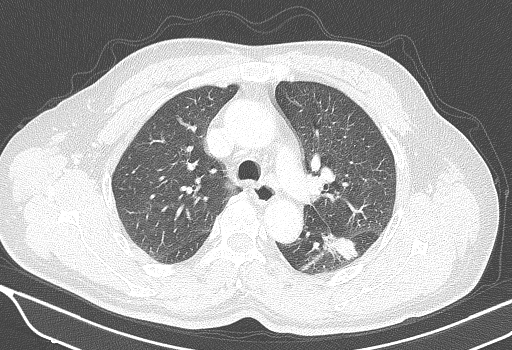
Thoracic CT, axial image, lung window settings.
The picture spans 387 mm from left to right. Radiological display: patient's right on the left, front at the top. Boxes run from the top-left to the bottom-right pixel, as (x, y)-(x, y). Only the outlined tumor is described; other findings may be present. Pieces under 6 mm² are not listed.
Description: A mass is seen in the left lung, posteriorly; it measures about 3.2 x 1.8 cm here. Its bounding box is (321, 233)-(358, 261).
Summary: Concerning for primary lung cancer.